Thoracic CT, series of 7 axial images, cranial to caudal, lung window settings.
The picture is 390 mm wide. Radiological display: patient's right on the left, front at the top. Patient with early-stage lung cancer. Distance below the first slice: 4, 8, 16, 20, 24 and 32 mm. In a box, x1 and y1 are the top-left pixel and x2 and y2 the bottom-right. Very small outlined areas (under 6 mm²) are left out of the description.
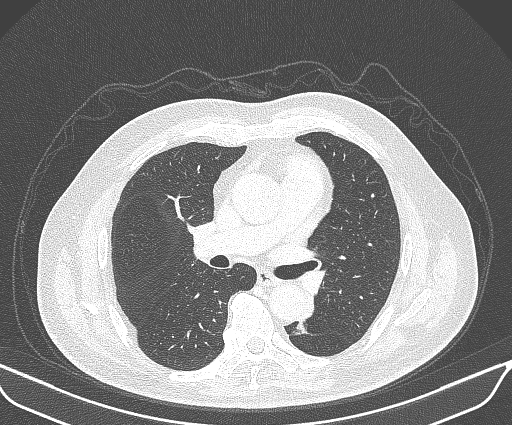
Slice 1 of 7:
A lesion is seen within the mid left lung, toward the back; it measures about 1.2 x 1.1 cm here. The tumor is larger on the slices below. Location on the image: x1=296 y1=321 x2=309 y2=334.
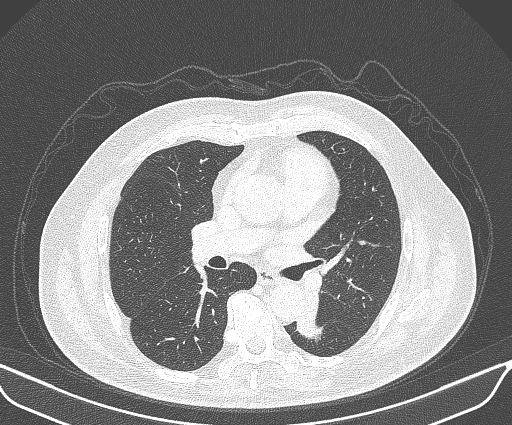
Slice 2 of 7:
The solid mass measures about 3.2 x 2.0 cm here.
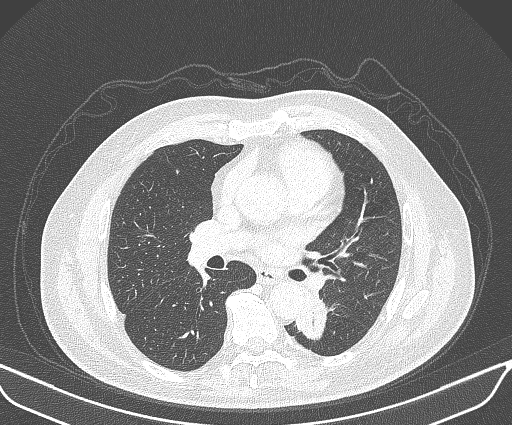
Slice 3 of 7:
At this level it is about 37 x 23 mm.
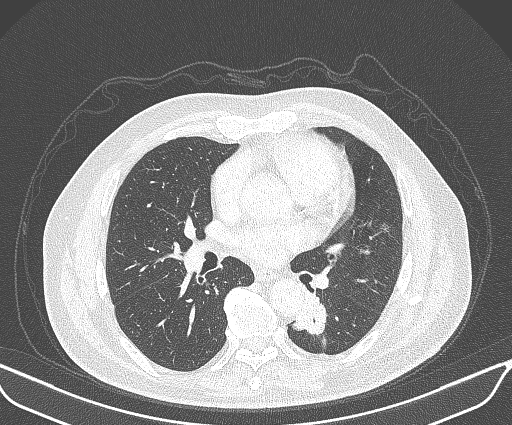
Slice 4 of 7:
It measures about 3.3 x 2.8 cm on this slice.
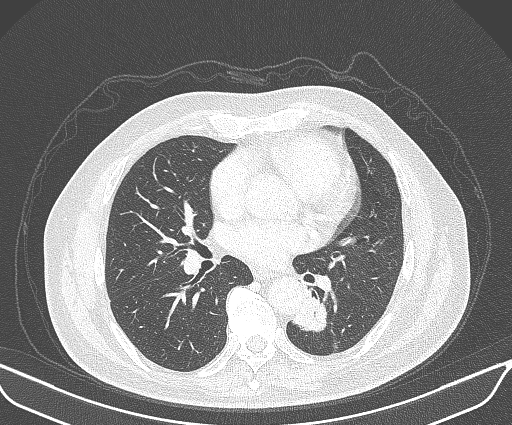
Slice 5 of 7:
It measures about 26 x 26 mm on this slice.
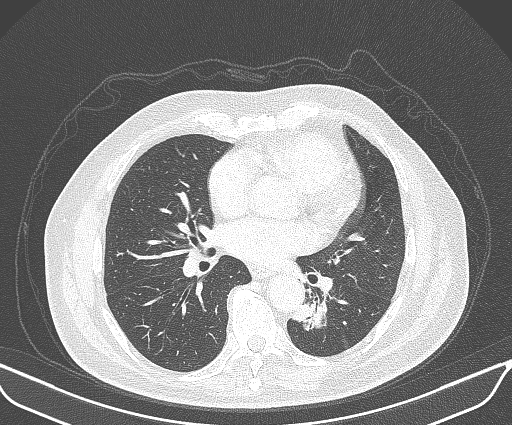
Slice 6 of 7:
The solid lesion measures about 25 x 22 mm here.
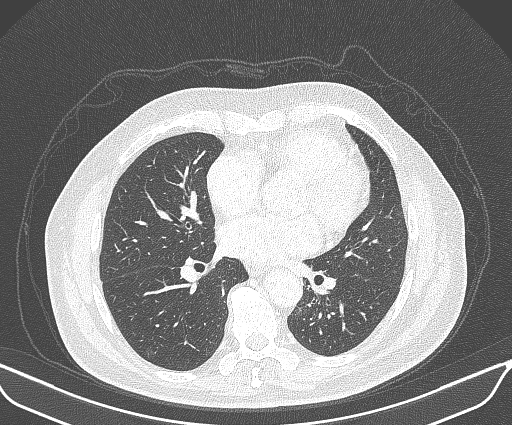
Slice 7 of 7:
At this level it is about 7 by 7 mm. This slice lies near the lower end of the tumor. Location on the image: x1=296 y1=310 x2=303 y2=317.
Impression: Solid mass measuring 3.7 x 2.3 cm on its widest slice and 36 mm from top to bottom, volume about 13 mL. In keeping with the known early-stage lung cancer.